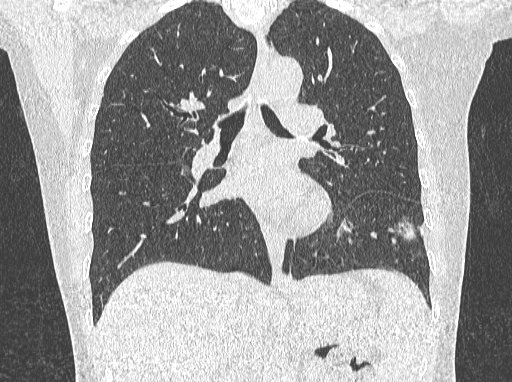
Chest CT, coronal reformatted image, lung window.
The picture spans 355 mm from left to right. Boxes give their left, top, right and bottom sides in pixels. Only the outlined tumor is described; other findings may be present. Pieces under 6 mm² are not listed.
FINDINGS: A nodule is seen within the lower left lung, with aerated lung around it; it measures about 2.1 x 1.6 cm here. Position: left=390, top=218, right=417, bottom=241.
IMPRESSION: Primary lung cancer should be considered.